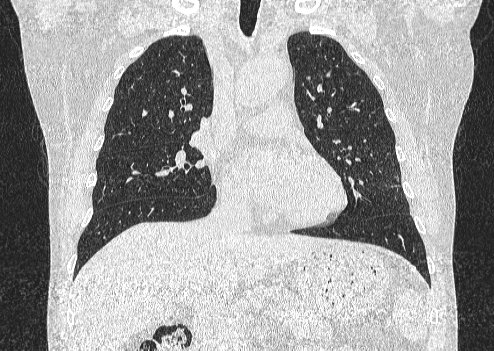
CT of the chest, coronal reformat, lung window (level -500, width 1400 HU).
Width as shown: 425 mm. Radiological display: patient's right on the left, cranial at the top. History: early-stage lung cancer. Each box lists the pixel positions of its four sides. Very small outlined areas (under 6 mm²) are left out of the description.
Description: There is a nodule within the left lung, measuring about 10 by 9 mm on this plane. Only the margin of the tumor lies in this plane. Position: left=393, top=178, right=400, bottom=187.